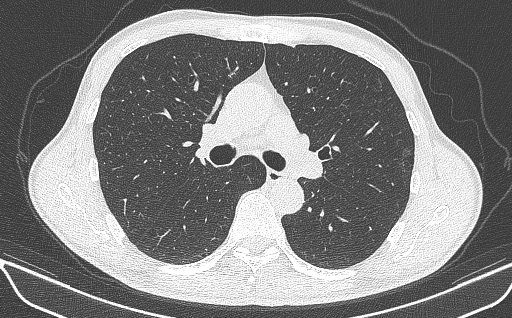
Thoracic CT, 4 axial slices from top to bottom, lung window.
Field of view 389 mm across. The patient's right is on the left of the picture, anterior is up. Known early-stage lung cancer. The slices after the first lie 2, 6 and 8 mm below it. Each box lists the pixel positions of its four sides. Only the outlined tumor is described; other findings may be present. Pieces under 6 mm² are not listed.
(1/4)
A nodule is seen within the mid left lung, with aerated lung around it; it measures about 12 x 7 mm here. The tumor is larger on the slices below. Its bounding box is left=401, top=149, right=409, bottom=164.
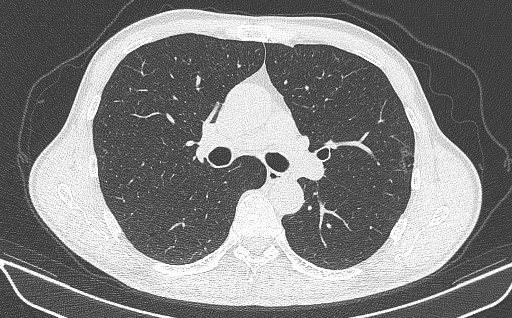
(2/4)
There is a pure ground-glass nodule within the mid left lung, measuring about 21 x 10 mm on this slice.
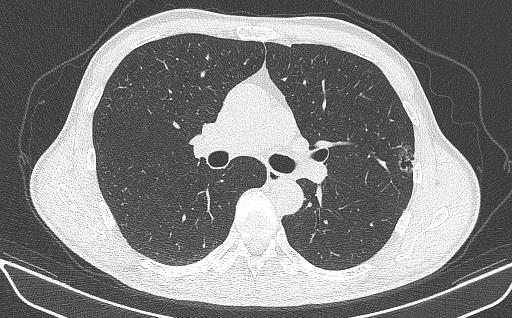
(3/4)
The pure ground-glass nodule measures about 22 by 14 mm here.
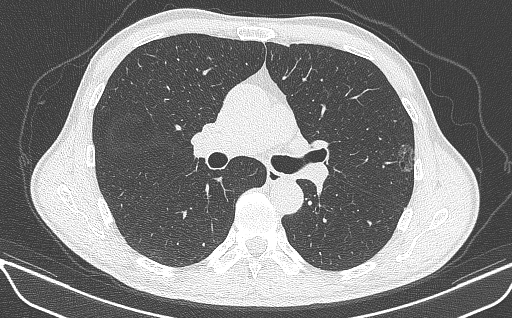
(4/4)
At this level it is about 2.3 x 1.4 cm.
IMPRESSION: The pure ground-glass nodule measures 23 x 14 mm at its widest and spans 12 mm craniocaudally. This is the known early-stage lung cancer.